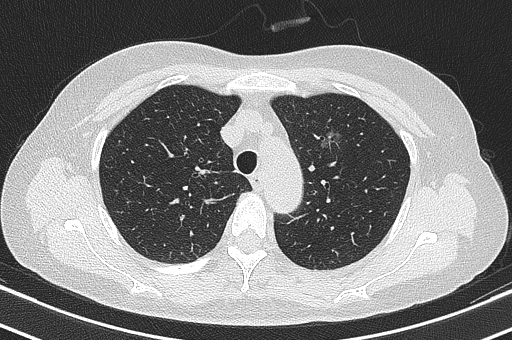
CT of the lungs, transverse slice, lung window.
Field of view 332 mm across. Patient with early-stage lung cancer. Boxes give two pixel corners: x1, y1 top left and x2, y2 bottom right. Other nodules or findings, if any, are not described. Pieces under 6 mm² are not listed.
This slice shows a nodule within the upper left lung, with aerated lung around it, toward the front, about 14 x 14 mm. It lies within x1=322 y1=131 x2=342 y2=152. In keeping with the known early-stage lung cancer.